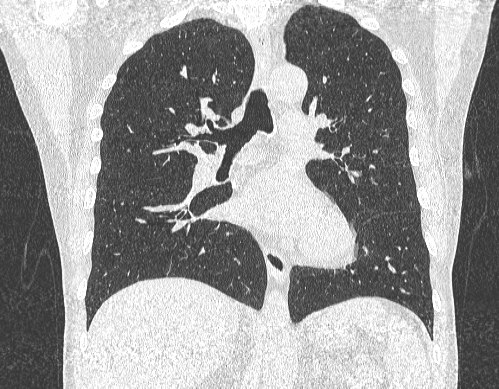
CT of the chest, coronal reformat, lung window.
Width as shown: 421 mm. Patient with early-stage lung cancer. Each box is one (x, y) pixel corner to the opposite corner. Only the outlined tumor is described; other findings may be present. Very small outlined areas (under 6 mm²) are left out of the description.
A nodule is seen within the left lung, with aerated lung around it; it measures about 10 x 9 mm here. Location on the image: (381, 129) to (390, 139). In keeping with the known early-stage lung cancer.